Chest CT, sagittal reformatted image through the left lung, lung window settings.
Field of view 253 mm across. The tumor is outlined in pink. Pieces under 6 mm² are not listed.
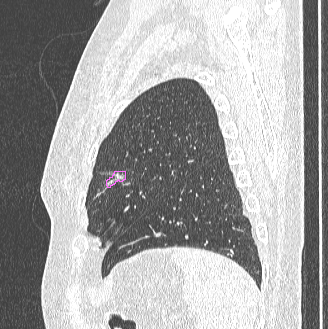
On this image: Nodule within the left lung, with aerated lung around it, anteriorly, about 17 by 9 mm in this plane.
IMPRESSION: Suspicious for primary lung cancer.